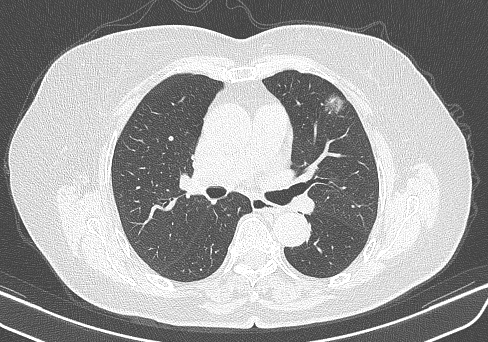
CT of the lungs, axial image, lung window (level -650, width 1500 HU).
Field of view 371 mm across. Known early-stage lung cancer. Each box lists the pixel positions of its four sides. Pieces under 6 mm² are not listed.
This slice shows a nodule in the mid left lung, surrounded by aerated lung, toward the front, about 20 by 17 mm. Position: left=320, top=95, right=344, bottom=116. This is the known early-stage lung cancer.